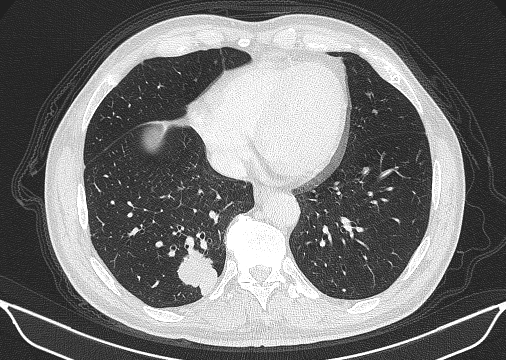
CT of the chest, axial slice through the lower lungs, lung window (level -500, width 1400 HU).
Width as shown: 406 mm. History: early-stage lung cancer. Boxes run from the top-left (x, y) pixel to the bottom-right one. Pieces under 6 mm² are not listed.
Description: There is a solid mass within the lower right lung, posteriorly, measuring about 3.7 x 3.3 cm on this slice. Position: (178, 250) to (218, 293).
IMPRESSION: This is the known early-stage lung cancer.